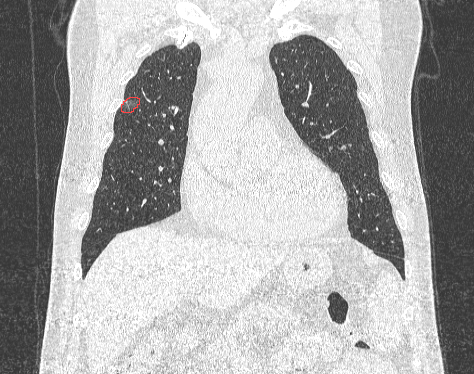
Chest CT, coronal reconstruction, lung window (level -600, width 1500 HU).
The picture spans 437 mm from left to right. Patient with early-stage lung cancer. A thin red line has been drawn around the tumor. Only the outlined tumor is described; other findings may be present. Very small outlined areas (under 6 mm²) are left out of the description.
- Findings: There is a nodule within the right lung, measuring about 1.9 x 1.1 cm on this plane.
- Impression: This is the known early-stage lung cancer.